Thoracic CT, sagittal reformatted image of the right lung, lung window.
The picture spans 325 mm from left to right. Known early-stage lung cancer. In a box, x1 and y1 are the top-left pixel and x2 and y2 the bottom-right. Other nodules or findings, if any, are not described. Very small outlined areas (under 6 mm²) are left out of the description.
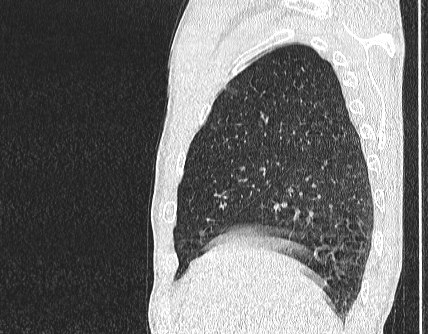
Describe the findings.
This plane shows a nodule within the upper right lung, with aerated lung around it, anteriorly, about 9 by 6 mm. This plane passes near the tumor's edge.
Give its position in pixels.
It lies within x1=229 y1=86 x2=238 y2=94.